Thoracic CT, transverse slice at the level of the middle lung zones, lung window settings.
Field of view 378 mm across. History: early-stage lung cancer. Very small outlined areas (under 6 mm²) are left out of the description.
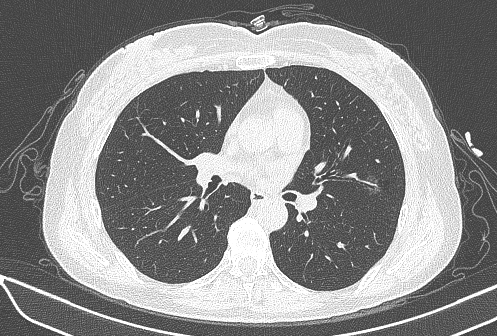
Description: There is a ground-glass nodule within the mid left lung, with aerated lung around it, measuring about 1.6 x 1.2 cm on this slice.
Impression: This is the known early-stage lung cancer.